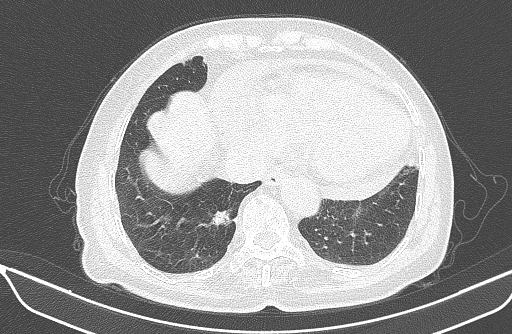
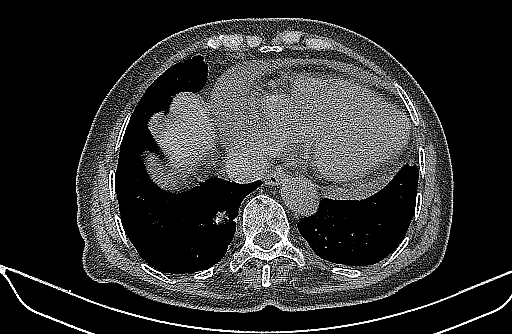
CT of the chest, transverse slice, shown in a lung window and a soft-tissue window.
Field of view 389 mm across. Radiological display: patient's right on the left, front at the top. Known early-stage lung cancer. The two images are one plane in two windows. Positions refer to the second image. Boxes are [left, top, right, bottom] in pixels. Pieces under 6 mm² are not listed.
Nodule in the lower right lung, posteriorly, about 15 x 12 mm in this plane. Its bounding box is [213, 211, 227, 227]. This is the known early-stage lung cancer.